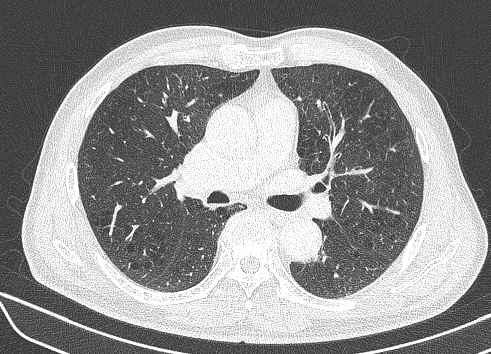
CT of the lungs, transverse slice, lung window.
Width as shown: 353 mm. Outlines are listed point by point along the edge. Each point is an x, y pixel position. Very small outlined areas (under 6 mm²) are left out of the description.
- Findings: Nodule in the mid left lung, surrounded by aerated lung, toward the back, about 12 x 9 mm in this plane.
- Position: Its edge follows 352,247 355,247 361,251 362,256 359,261 355,261 350,255 350,250.
- Impression: Suspicious for primary lung cancer.